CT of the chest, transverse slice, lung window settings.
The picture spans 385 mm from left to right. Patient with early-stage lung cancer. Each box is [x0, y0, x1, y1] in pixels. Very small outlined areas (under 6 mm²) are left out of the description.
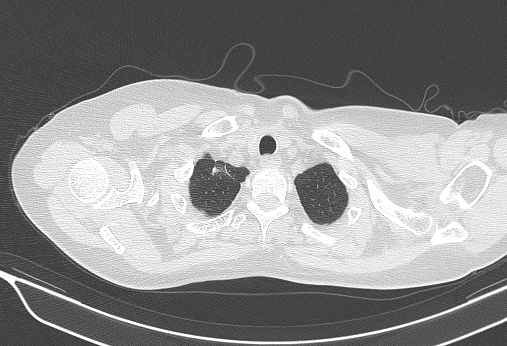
{"findings": "Nodule in the upper right lung, about 1.5 x 1.0 cm in this plane.", "position": "[209, 164, 228, 176].", "impression": "This is the known early-stage lung cancer."}